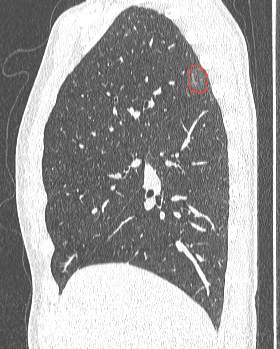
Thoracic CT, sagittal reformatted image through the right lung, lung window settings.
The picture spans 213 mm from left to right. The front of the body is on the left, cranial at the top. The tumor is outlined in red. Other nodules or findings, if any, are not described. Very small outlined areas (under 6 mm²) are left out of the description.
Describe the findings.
This plane shows a nodule within the upper right lung, posteriorly, about 21 by 15 mm. Concerning for primary lung cancer.